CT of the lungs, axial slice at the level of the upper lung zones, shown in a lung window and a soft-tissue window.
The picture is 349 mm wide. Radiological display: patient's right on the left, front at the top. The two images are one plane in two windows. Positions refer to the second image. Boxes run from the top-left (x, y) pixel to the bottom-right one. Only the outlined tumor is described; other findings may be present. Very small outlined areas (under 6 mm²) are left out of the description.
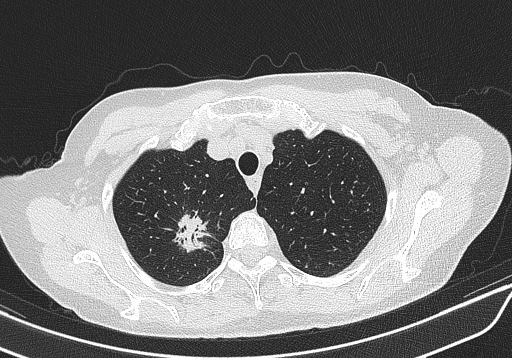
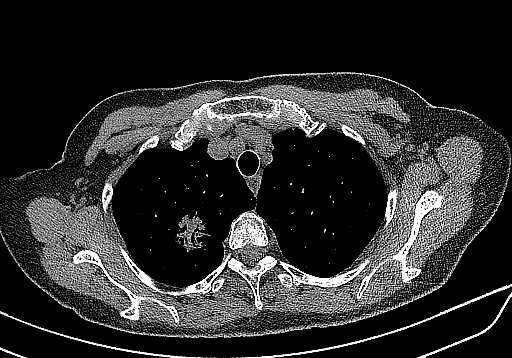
{"findings": "Solid nodule within the upper right lung, about 2.8 x 2.5 cm in this plane.", "position": "Its bounding box is (174, 214) to (208, 252).", "impression": "Primary lung cancer should be considered."}